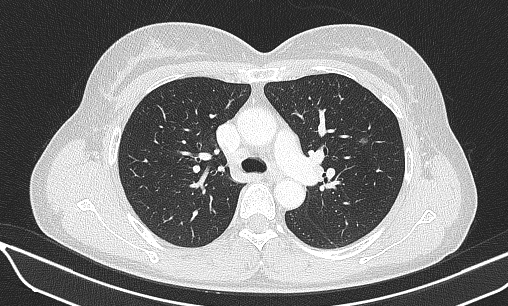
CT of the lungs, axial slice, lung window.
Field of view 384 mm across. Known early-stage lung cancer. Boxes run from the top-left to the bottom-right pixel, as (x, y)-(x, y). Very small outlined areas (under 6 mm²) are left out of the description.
On this image: There is a nodule in the left lung, surrounded by aerated lung, measuring about 10 x 8 mm on this slice. The tumor is larger on the slices above. Location on the image: (360, 138)-(371, 147).